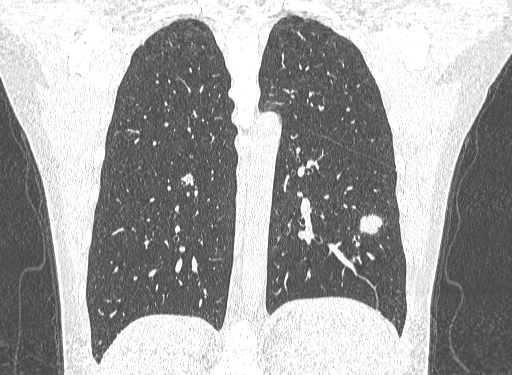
Thoracic CT, coronal reformat, lung window.
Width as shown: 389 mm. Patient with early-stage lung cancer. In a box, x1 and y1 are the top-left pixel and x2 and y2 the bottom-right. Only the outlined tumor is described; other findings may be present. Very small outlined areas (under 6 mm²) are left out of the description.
On this image: Solid nodule in the left lung, surrounded by aerated lung, about 2.0 x 1.9 cm in this plane. Location on the image: x1=359 y1=213 x2=382 y2=236.
Impression: This is the known early-stage lung cancer.